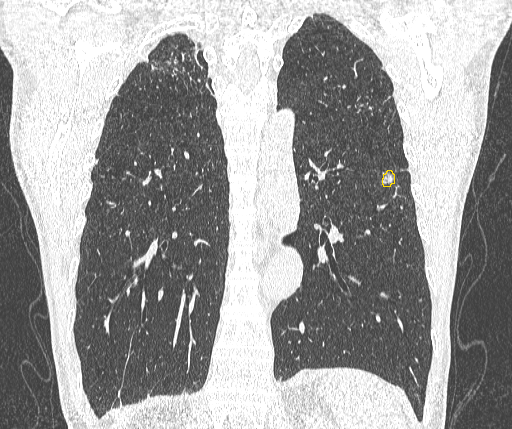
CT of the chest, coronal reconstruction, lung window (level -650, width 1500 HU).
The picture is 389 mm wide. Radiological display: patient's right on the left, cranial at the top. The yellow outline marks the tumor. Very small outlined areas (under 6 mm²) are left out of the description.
FINDINGS: This plane shows a nodule in the mid left lung, surrounded by aerated lung, about 12 by 9 mm.
Impression: Concerning for primary lung cancer.